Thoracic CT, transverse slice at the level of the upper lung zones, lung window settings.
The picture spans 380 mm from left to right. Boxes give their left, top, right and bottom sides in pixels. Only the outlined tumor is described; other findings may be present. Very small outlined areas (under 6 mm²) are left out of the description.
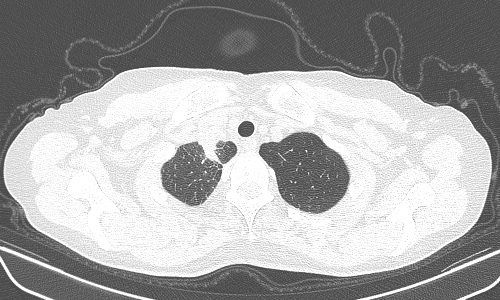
A lesion is seen in the upper right lung; it measures about 19 by 12 mm here. This slice lies near the upper end of the tumor. Position: left=203, top=140, right=219, bottom=161.